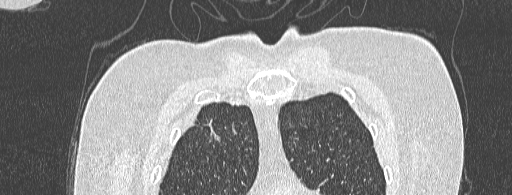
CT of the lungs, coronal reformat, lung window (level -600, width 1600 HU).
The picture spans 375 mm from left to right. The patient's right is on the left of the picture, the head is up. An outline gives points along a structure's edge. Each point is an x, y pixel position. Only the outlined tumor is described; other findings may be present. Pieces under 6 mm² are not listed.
{"findings": "This plane shows a nodule within the right lung, with aerated lung around it, about 19 by 13 mm.", "position": "Its outline runs through 209,120 212,120 212,127 214,128 216,133 220,135 220,140 216,141 209,140 208,135 206,133 208,127 204,126 203,129 202,127 202,123 208,123.", "impression": "Primary lung cancer should be considered."}